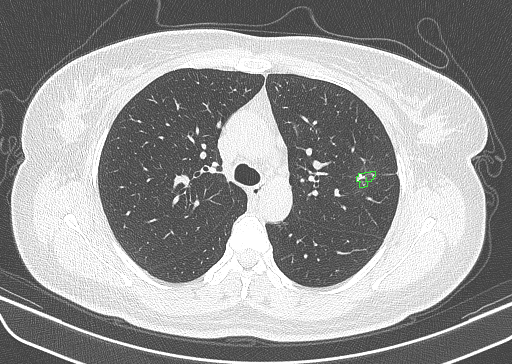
Thoracic CT, axial slice, lung window (level -650, width 1500 HU).
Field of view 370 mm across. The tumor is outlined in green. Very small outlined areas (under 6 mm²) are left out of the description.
There is a nodule in the left lung, surrounded by aerated lung, measuring about 15 x 10 mm on this slice. This slice lies near the upper end of the tumor.